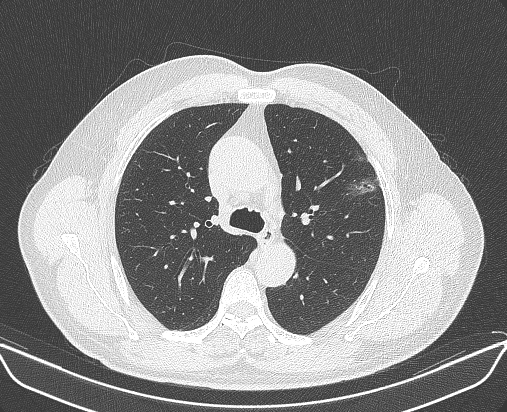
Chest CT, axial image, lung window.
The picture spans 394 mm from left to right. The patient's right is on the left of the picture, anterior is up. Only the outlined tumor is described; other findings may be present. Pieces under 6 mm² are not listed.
Findings: Lesion in the left lung, surrounded by aerated lung, about 25 x 20 mm in this plane.
Conclusion: Suspicious for primary lung cancer.